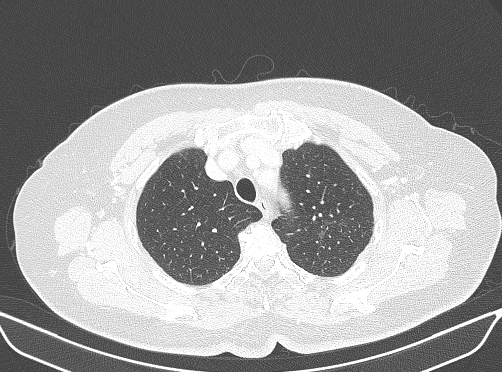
Thoracic CT, transverse slice through the upper lungs, lung window (level -650, width 1500 HU).
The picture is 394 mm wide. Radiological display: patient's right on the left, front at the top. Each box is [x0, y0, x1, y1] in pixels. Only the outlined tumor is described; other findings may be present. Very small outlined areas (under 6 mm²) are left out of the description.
Two separate areas of tumor are outlined on this slice. The tumor lies within the upper left lung, with aerated lung around it. Part 1 measures about 7 by 6 mm. Part 2 measures about 6 by 6 mm. The tumor is larger on the slices above. Part 1. Its bounding box is [318, 231, 325, 237]. Part 2. Its bounding box is [342, 227, 347, 233].